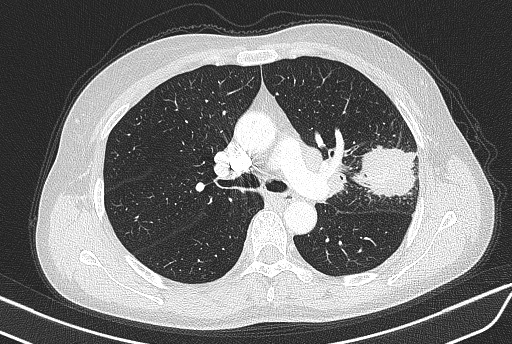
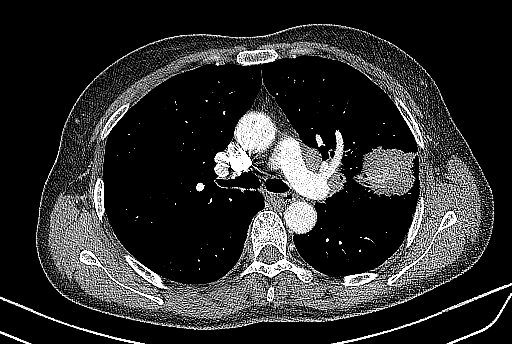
CT of the lungs, axial image, shown in a lung window and a soft-tissue window.
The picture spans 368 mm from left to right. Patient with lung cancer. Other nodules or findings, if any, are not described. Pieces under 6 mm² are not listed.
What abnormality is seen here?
This slice shows a solid mass in the left lung, about 43 x 39 mm. This is the known lung cancer.
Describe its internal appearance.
It has a median attenuation of about 50 HU.